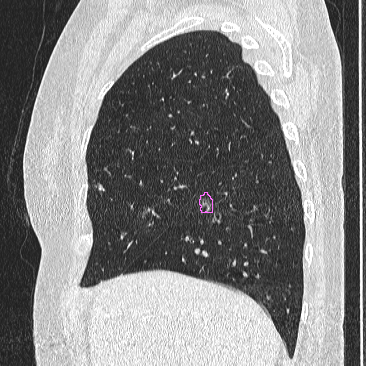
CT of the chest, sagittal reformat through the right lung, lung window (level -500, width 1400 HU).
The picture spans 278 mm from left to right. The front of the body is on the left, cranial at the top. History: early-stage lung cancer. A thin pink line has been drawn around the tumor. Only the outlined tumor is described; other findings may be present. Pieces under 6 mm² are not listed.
Findings: There is a nodule in the right lung, surrounded by aerated lung, measuring about 15 x 10 mm on this plane.
Summary: This is the known early-stage lung cancer.